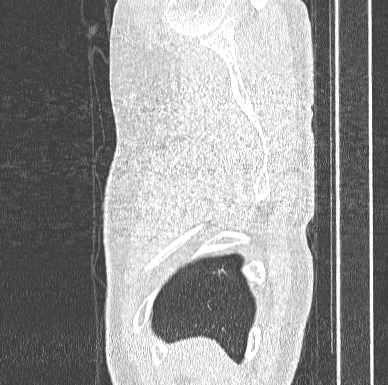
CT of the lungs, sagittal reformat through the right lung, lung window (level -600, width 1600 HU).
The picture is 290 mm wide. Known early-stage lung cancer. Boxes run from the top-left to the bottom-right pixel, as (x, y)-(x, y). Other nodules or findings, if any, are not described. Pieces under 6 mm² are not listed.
FINDINGS: This plane shows a nodule within the lower right lung, with aerated lung around it, about 9 x 7 mm. Position: (215, 269)-(225, 276).
Conclusion: This is the known early-stage lung cancer.